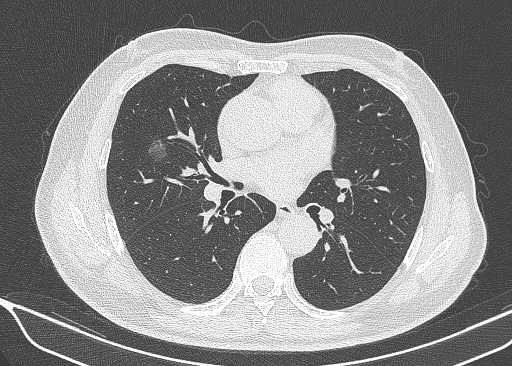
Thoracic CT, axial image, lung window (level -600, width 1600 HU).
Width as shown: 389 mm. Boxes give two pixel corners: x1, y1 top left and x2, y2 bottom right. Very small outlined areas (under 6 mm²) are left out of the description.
Ground-glass nodule within the mid right lung, with aerated lung around it, about 17 x 16 mm in this plane. It lies within x1=149 y1=140 x2=169 y2=161. Primary lung cancer should be considered.